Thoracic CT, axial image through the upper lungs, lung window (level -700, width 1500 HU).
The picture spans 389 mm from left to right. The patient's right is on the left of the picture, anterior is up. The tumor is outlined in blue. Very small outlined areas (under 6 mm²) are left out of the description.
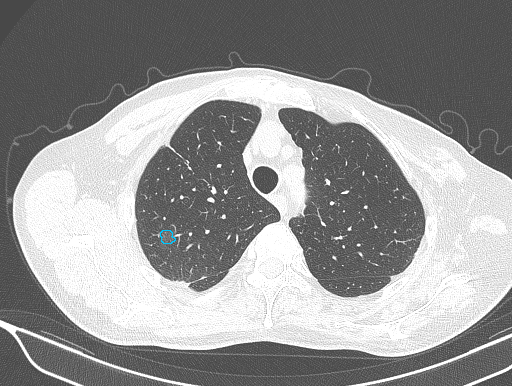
{"findings": "There is a nodule within the upper right lung, with aerated lung around it, measuring about 12 x 10 mm on this slice.", "impression": "Suspicious for primary lung cancer."}